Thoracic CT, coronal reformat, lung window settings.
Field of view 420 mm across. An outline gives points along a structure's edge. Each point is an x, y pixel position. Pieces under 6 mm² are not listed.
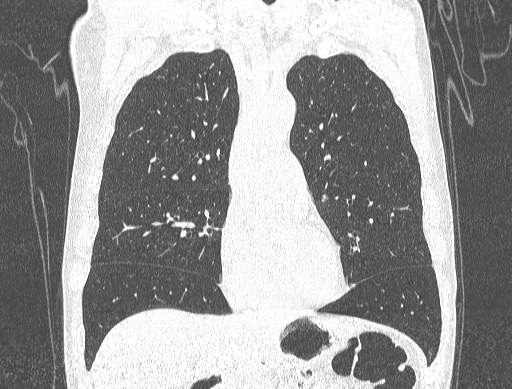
- Findings: This plane shows a nodule within the mid left lung, with aerated lung around it, about 9 by 6 mm. This plane passes near the tumor's edge.
- Position: 324,194 329,197 329,200 327,201 322,200 321,195.